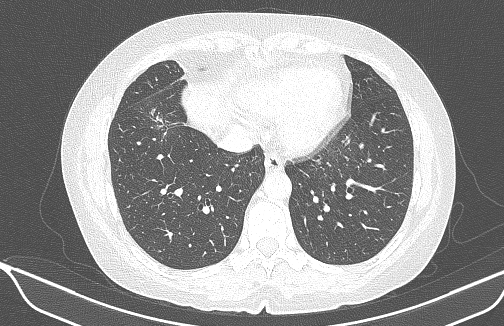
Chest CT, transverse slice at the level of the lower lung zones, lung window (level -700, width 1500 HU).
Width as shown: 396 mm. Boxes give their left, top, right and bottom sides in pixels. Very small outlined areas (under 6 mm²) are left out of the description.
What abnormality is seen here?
A nodule is seen within the lower right lung, with aerated lung around it; it measures about 14 x 9 mm here. This slice lies near the lower end of the tumor.
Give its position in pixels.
Its bounding box is left=156, top=118, right=167, bottom=134.